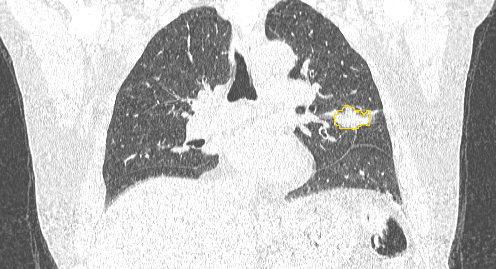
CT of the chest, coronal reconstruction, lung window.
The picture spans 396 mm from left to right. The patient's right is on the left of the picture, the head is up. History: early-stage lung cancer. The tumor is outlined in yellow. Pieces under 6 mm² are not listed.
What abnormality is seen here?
Solid lesion in the mid left lung, surrounded by aerated lung, about 2.8 x 1.9 cm in this plane. This is the known early-stage lung cancer.